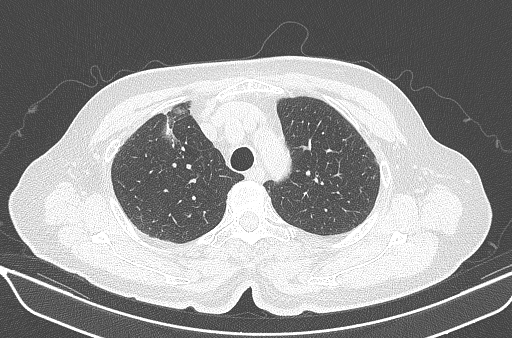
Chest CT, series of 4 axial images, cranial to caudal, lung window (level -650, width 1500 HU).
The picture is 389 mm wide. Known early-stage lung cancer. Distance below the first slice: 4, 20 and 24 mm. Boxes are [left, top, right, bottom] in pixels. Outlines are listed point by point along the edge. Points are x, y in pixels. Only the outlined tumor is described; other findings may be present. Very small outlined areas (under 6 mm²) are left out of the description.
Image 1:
A nodule is seen within the upper right lung, with aerated lung around it, anteriorly; it measures about 18 by 9 mm here. The tumor is larger on the slices below. Position: [163, 117, 174, 139].
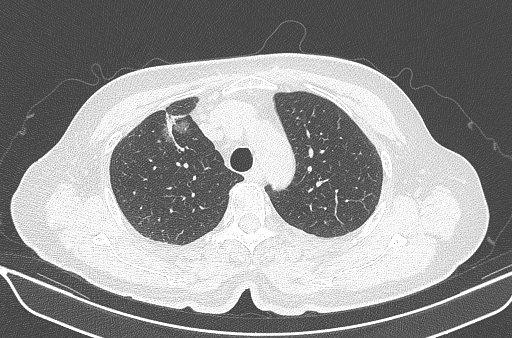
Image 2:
Two separate areas of tumor are outlined on this slice. The tumor lies in the upper right lung, surrounded by aerated lung, anteriorly. Part 1 measures about 2.2 x 1.8 cm. Part 2 measures about 12 x 6 mm. Part 1. Its outline runs through 165,114 167,114 174,119 174,122 172,124 174,126 183,128 186,131 183,134 180,134 177,132 174,134 172,138 167,140 165,138 165,135 160,132 160,130 165,127 163,125 166,121 163,117. Part 2. Position: [176, 116, 189, 125].
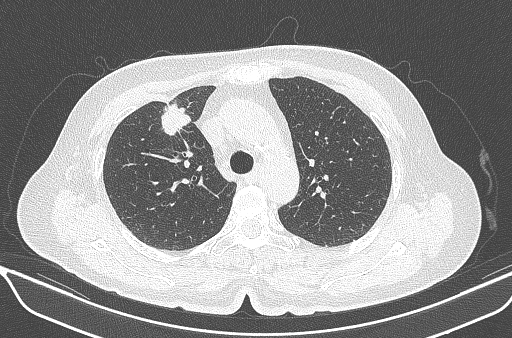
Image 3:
This slice shows a solid nodule in the upper right lung, surrounded by aerated lung, toward the front, about 27 x 24 mm. Location on the image: [161, 103, 190, 137].
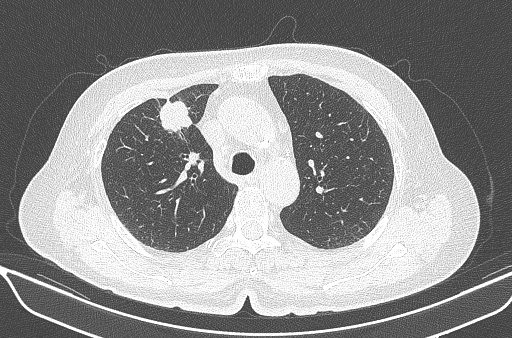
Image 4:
It measures about 2.8 x 2.7 cm on this slice. Position: [159, 101, 191, 132].
Impression: The solid nodule measures 28 x 27 mm at its widest and spans 44 mm craniocaudally. In keeping with the known early-stage lung cancer.